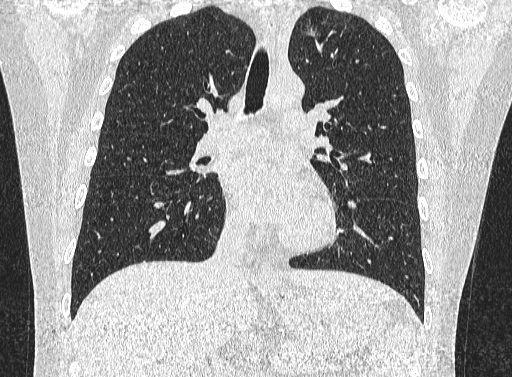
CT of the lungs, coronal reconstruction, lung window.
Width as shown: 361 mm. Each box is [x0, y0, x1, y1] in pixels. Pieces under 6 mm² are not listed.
Description: There is a nodule in the upper left lung, measuring about 13 by 11 mm on this plane. Location on the image: [303, 26, 320, 40].
Conclusion: Primary lung cancer should be considered.